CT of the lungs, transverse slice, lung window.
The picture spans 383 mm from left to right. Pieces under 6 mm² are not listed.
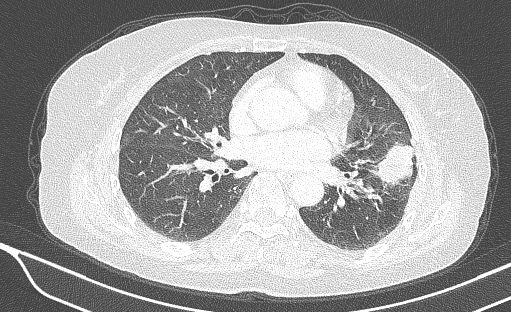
There is a solid mass within the left lung, measuring about 34 by 28 mm on this slice. Concerning for primary lung cancer.